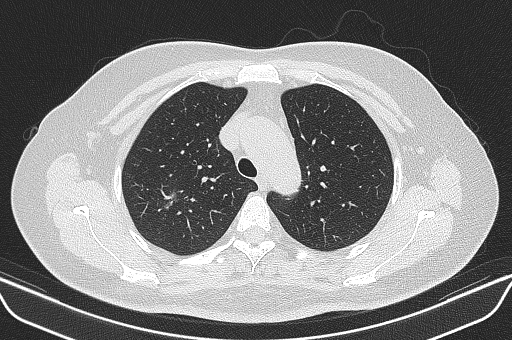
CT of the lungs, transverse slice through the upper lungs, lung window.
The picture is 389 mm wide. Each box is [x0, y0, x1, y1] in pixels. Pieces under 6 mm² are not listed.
There is a nodule in the upper right lung, surrounded by aerated lung, measuring about 16 by 8 mm on this slice. This slice lies near the lower end of the tumor. Its bounding box is [164, 191, 175, 210].